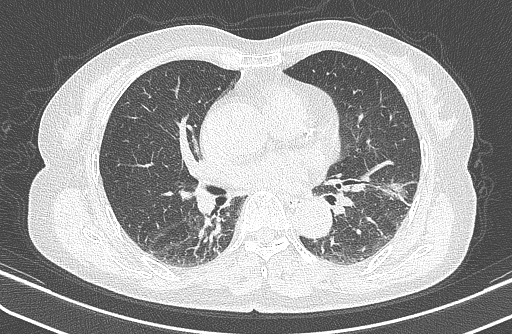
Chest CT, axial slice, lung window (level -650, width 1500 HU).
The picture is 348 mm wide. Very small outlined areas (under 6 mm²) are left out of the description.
Description: There is a nodule in the left lung, surrounded by aerated lung, measuring about 22 by 16 mm on this slice.
Impression: Concerning for primary lung cancer.